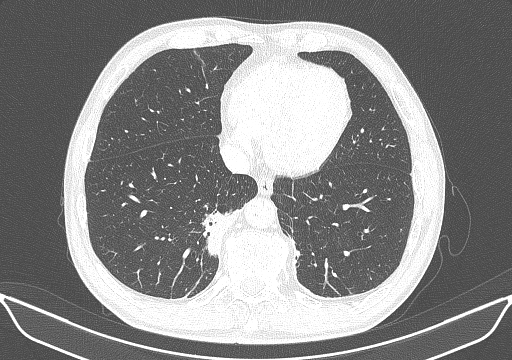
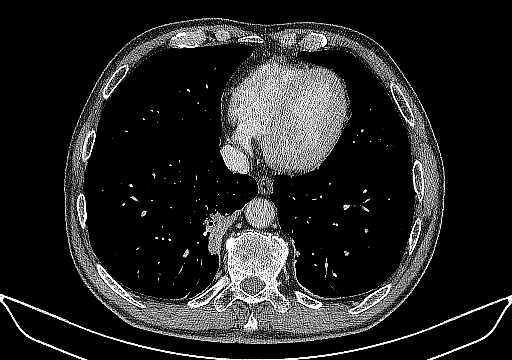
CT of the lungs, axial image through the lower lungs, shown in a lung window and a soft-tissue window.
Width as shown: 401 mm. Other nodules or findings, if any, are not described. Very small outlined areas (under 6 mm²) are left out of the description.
Description: There is a solid mass within the lower right lung, posteriorly, measuring about 4.3 x 3.2 cm on this slice.
Impression: Primary lung cancer should be considered.